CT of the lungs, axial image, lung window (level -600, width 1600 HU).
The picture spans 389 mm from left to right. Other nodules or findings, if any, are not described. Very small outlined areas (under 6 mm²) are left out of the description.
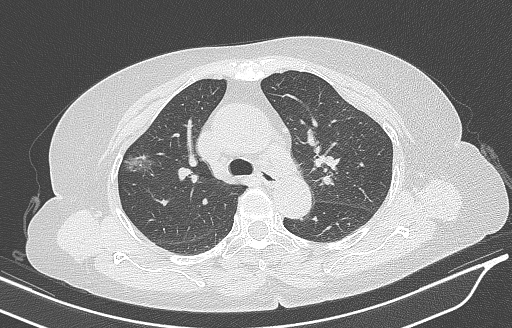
Description: Nodule in the right lung, surrounded by aerated lung, about 23 x 16 mm in this plane.
Impression: Primary lung cancer should be considered.